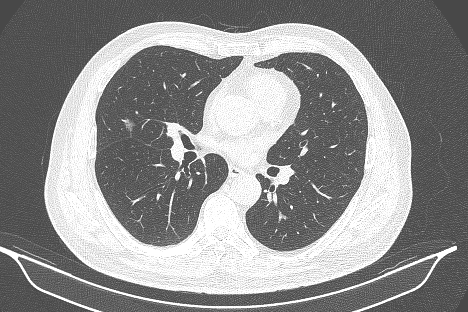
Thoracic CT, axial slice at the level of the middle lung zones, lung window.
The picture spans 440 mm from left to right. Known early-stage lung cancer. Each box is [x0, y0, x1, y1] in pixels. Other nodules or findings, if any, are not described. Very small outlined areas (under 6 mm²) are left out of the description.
{"findings": "This slice shows a ground-glass nodule in the mid right lung, surrounded by aerated lung, about 1.4 x 1.1 cm.", "position": "[124, 121, 136, 132].", "impression": "This is the known early-stage lung cancer."}